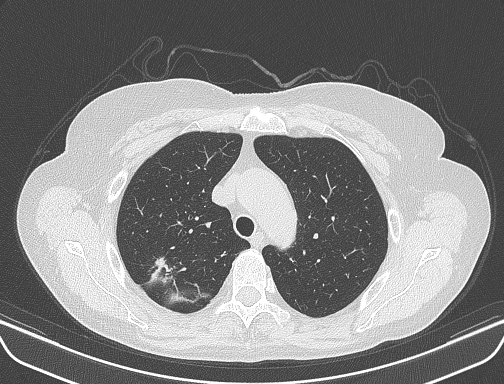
Thoracic CT, transverse slice, lung window.
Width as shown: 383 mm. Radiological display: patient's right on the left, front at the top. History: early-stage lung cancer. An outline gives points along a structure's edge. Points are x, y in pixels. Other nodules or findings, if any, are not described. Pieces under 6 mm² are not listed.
FINDINGS: There is a nodule within the upper right lung, with aerated lung around it, posteriorly, measuring about 26 x 19 mm on this slice. Outline: 157,259 160,263 165,261 165,264 172,270 172,273 175,276 175,284 173,288 173,286 168,283 165,286 166,291 161,287 160,288 162,283 160,281 157,286 154,286 151,280 152,273 157,269 154,267.
Conclusion: This is the known early-stage lung cancer.